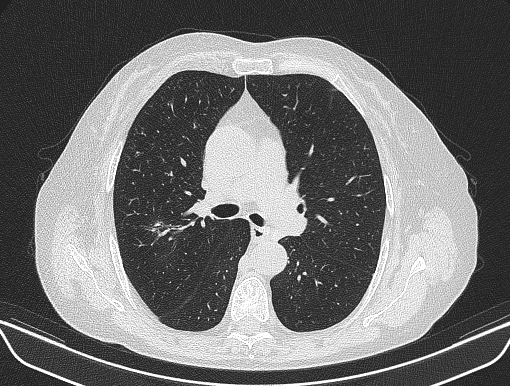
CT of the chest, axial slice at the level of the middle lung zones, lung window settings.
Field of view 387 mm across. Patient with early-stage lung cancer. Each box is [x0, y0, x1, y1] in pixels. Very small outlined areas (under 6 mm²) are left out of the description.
This slice shows a nodule in the mid right lung, surrounded by aerated lung, about 13 by 9 mm. Its bounding box is [153, 220, 163, 236]. This is the known early-stage lung cancer.